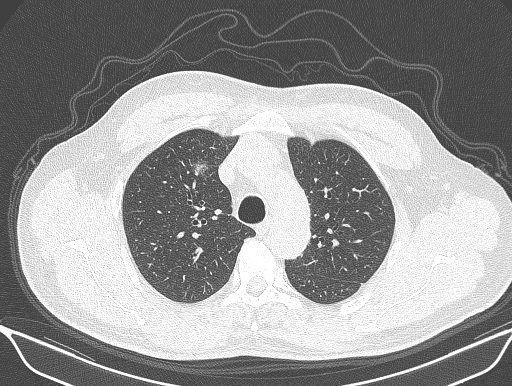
CT of the lungs, axial slice through the upper lungs, lung window (level -650, width 1500 HU).
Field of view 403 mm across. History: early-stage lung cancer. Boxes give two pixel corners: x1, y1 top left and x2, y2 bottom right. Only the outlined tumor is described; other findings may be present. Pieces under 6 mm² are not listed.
This slice shows a nodule in the upper right lung, surrounded by aerated lung, anteriorly, about 15 x 13 mm. Location on the image: x1=191 y1=159 x2=207 y2=175. This is the known early-stage lung cancer.